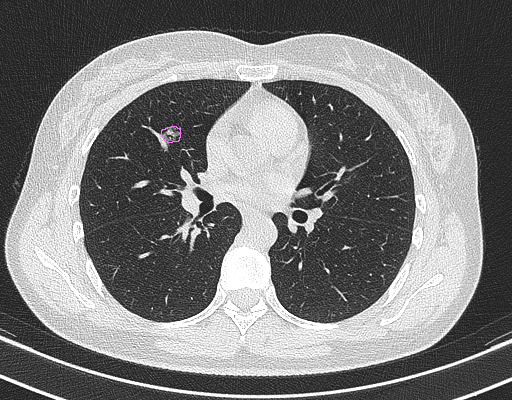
CT of the lungs, axial image through the mid lungs, lung window settings.
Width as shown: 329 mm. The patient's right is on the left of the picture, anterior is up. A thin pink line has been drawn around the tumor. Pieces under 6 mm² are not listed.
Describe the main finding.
There is a nodule within the mid right lung, with aerated lung around it, toward the front, measuring about 12 by 11 mm on this slice. Primary lung cancer should be considered.